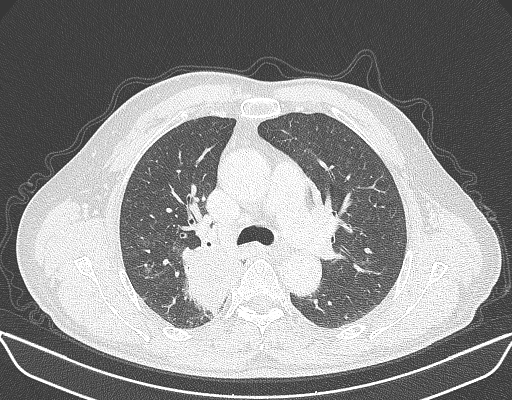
Chest CT, transverse slice, lung window settings.
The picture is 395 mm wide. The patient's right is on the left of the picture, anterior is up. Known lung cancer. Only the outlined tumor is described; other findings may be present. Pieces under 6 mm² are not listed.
Description: Solid mass within the right lung, posteriorly, about 53 by 44 mm in this plane.
Impression: In keeping with the known lung cancer.